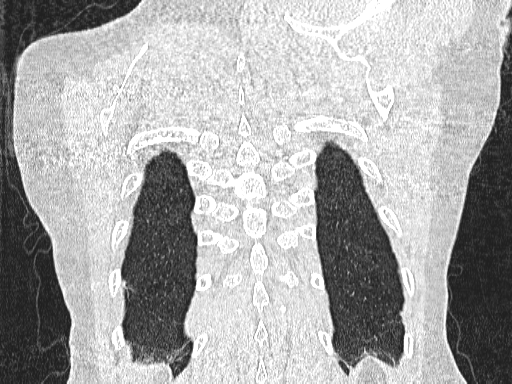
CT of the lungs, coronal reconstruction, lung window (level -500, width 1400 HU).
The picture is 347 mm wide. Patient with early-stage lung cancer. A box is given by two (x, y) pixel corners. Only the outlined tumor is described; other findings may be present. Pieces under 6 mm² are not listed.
FINDINGS: A nodule is seen in the lower right lung; it measures about 12 by 10 mm here. Only the margin of the tumor lies in this plane. It lies within (125, 277)-(137, 293).